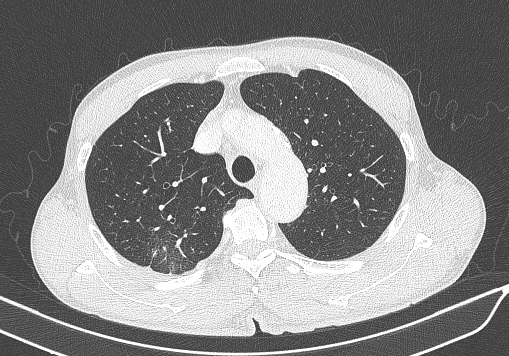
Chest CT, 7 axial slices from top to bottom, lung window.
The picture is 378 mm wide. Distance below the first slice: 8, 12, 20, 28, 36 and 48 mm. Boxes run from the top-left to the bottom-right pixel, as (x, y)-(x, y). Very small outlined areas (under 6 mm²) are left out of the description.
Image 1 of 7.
Lesion in the upper right lung, surrounded by aerated lung, posteriorly, about 12 x 9 mm in this plane. This slice lies near the upper end of the tumor. Position: (154, 254)-(169, 266).
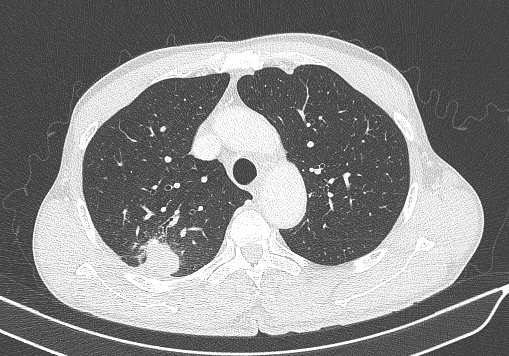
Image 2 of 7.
There is a mass within the upper right lung, toward the back, measuring about 34 by 30 mm on this slice. Its bounding box is (137, 233)-(179, 275).
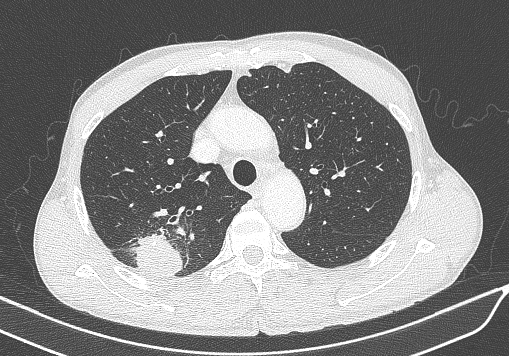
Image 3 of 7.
The mass measures about 3.9 x 3.4 cm here. It lies within (136, 229)-(184, 276).
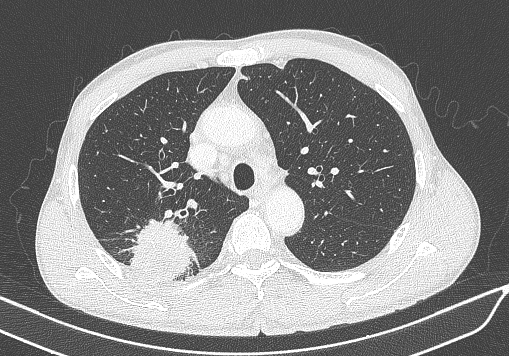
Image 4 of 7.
A solid mass is seen in the right lung, posteriorly; it measures about 50 by 47 mm here. It lies within (130, 221)-(194, 280).
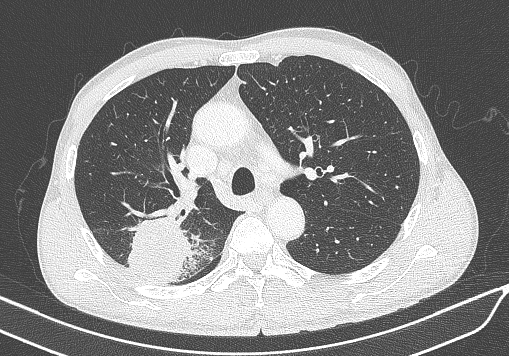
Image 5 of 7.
At this level it is about 5.5 x 5.3 cm. Its bounding box is (128, 214)-(193, 283).
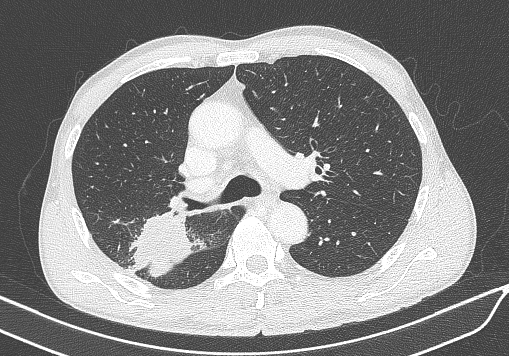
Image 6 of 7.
A solid mass is seen in the mid right lung, toward the back; it measures about 53 by 47 mm here. Its bounding box is (129, 212)-(196, 276).
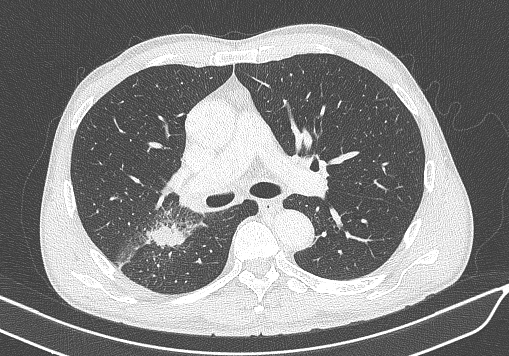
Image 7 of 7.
Two separate areas of tumor are outlined on this slice. The tumor lies within the mid right lung, with aerated lung around it, posteriorly. Part 1 measures about 2.5 x 1.9 cm. Part 2 measures about 8 x 7 mm. The tumor is larger on the slices above. Part 1. Position: (153, 222)-(182, 247). Part 2. Its bounding box is (142, 235)-(150, 245).
Impression: Solid mass measuring 55 by 53 mm on its widest slice and 54 mm from top to bottom, volume about 58 mL. Suspicious for primary lung cancer.